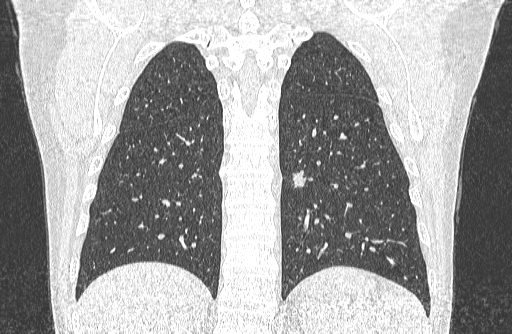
CT of the chest, coronal reconstruction, lung window settings.
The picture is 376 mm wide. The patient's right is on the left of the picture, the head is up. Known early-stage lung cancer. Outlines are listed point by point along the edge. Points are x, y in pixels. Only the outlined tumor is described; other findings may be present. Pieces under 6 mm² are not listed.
Findings: This plane shows a solid nodule within the left lung, with aerated lung around it, about 13 by 12 mm. Its outline runs through 293,173 305,174 306,180 304,182 303,187 295,186.
IMPRESSION: In keeping with the known early-stage lung cancer.